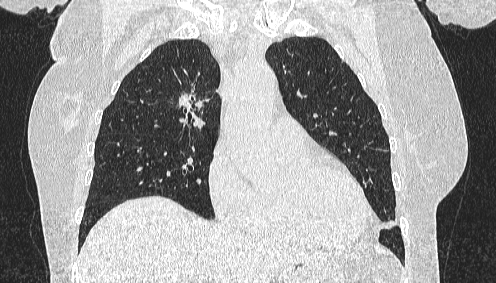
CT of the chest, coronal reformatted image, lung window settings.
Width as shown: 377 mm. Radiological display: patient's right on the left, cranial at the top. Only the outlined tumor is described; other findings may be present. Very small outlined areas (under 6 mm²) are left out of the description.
This plane shows a solid nodule in the mid right lung, about 21 by 21 mm. Primary lung cancer should be considered.